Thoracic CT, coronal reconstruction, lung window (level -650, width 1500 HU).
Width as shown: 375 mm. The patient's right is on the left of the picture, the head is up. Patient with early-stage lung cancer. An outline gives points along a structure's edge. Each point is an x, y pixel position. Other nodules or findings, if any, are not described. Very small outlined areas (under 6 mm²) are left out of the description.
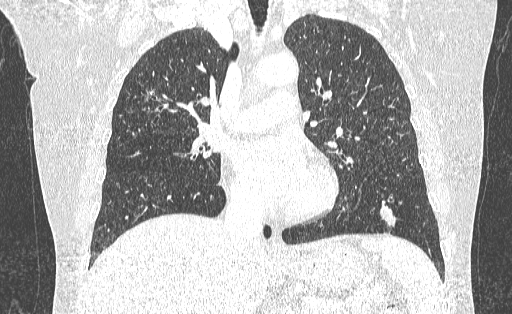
Findings: This plane shows a nodule within the right lung, with aerated lung around it, about 1.2 x 1.2 cm. Its outline runs through (148, 86) (151, 86) (154, 89) (155, 94) (158, 91) (159, 94) (156, 100) (147, 101) (145, 99) (145, 96) (148, 93) (147, 91).
Conclusion: This is the known early-stage lung cancer.